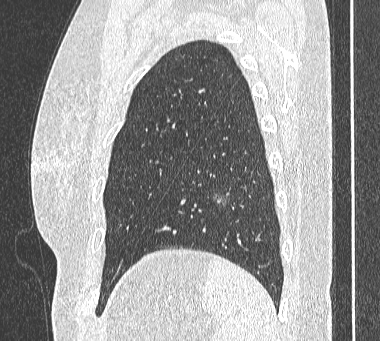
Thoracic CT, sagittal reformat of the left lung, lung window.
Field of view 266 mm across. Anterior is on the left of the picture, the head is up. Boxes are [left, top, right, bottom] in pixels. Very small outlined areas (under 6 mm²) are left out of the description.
- Findings: There is a lesion within the lower left lung, with aerated lung around it, measuring about 1.2 x 1.1 cm on this plane. This plane passes near the tumor's edge.
- Position: Its bounding box is [213, 193, 227, 204].